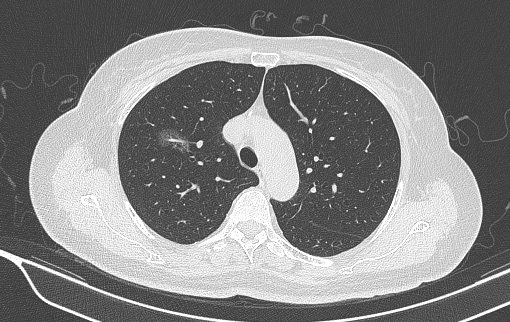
Chest CT, transverse slice through the upper lungs, lung window settings.
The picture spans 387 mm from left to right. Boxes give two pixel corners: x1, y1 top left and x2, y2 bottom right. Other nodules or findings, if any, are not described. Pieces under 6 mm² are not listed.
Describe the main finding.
There is a nodule in the upper right lung, surrounded by aerated lung, measuring about 30 by 20 mm on this slice. Suspicious for primary lung cancer.
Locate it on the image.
Its bounding box is x1=158 y1=128 x2=190 y2=155.